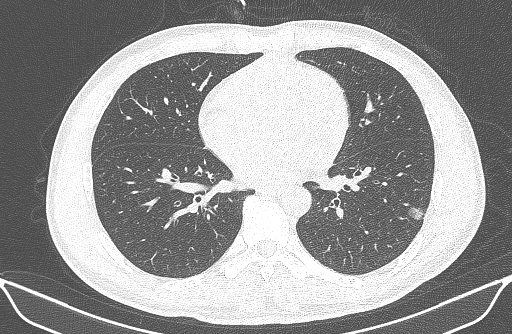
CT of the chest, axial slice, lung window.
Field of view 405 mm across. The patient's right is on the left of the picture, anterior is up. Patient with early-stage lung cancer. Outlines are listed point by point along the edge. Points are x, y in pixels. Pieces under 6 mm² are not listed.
On this image: Nodule within the left lung, toward the back, about 1.4 x 1.2 cm in this plane. Its outline runs through (412, 206) (415, 206) (416, 208) (421, 209) (421, 211) (423, 213) (423, 218) (421, 220) (418, 220) (414, 217) (409, 217) (409, 209).
IMPRESSION: This is the known early-stage lung cancer.